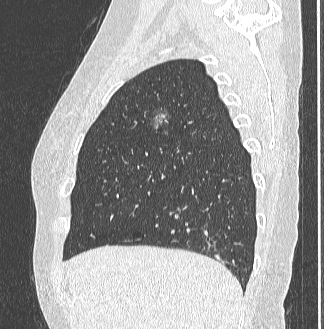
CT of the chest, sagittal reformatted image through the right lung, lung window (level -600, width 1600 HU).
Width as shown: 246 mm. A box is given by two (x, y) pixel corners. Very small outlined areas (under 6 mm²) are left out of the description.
- Findings: A nodule is seen in the mid right lung, surrounded by aerated lung; it measures about 2.3 x 1.8 cm here.
- Position: Its bounding box is (150, 105)-(171, 133).
- Impression: Suspicious for primary lung cancer.